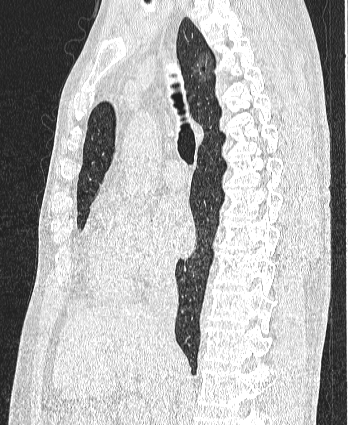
Thoracic CT, sagittal reformat through the right lung, lung window.
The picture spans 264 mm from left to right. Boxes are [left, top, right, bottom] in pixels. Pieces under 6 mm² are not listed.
A nodule is seen within the upper right lung; it measures about 2.6 x 1.9 cm here. Location on the image: [192, 51, 214, 83]. Concerning for primary lung cancer.